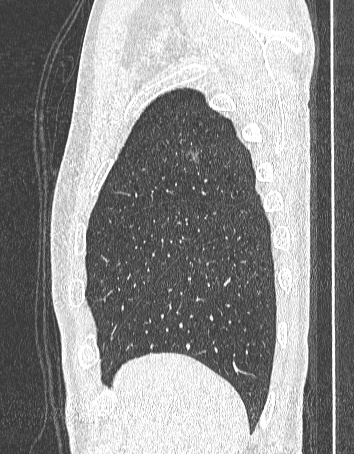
CT of the lungs, sagittal reformatted image through the right lung, lung window (level -600, width 1500 HU).
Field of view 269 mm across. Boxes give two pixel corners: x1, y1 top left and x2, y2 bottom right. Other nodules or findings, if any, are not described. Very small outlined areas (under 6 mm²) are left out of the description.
Nodule in the mid right lung, surrounded by aerated lung, about 11 x 11 mm in this plane. It lies within x1=186 y1=147 x2=198 y2=160. Concerning for primary lung cancer.